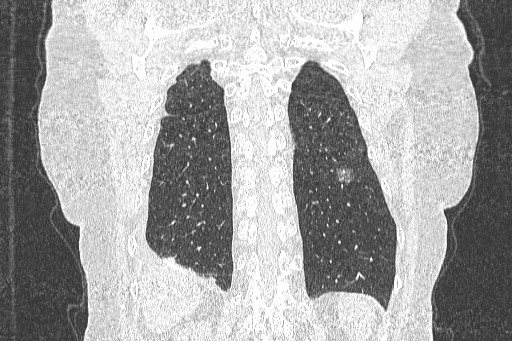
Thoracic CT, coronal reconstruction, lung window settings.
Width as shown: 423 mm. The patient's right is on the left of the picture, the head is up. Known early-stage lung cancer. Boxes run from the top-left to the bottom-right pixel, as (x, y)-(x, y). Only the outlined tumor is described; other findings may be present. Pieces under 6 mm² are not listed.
On this image: A nodule is seen within the left lung, with aerated lung around it; it measures about 22 by 17 mm here. Location on the image: (334, 160)-(355, 185).
Conclusion: In keeping with the known early-stage lung cancer.